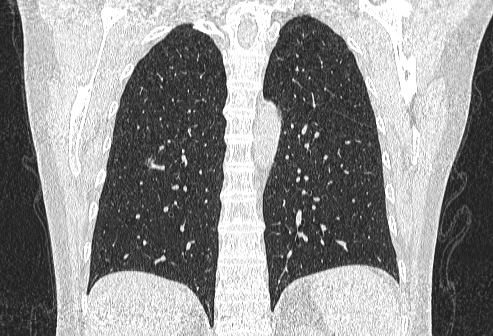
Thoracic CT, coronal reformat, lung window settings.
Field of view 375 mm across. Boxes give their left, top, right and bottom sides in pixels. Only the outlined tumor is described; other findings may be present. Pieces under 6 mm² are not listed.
Description: This plane shows a nodule in the mid right lung, surrounded by aerated lung, about 1.3 x 1.0 cm. Position: left=143, top=155, right=156, bottom=170.
Conclusion: Primary lung cancer should be considered.